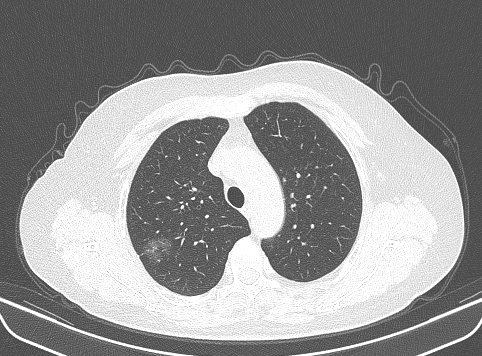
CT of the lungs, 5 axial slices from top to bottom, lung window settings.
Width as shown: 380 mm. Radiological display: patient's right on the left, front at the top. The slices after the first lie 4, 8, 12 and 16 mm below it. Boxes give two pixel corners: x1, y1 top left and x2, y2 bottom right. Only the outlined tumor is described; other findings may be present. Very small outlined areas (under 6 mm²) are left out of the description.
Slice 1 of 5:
A nodule is seen within the upper right lung, with aerated lung around it, toward the back; it measures about 22 x 20 mm here.
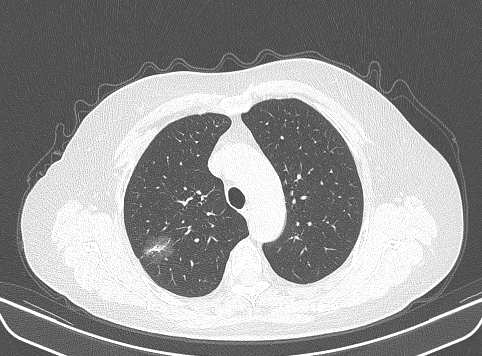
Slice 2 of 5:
It measures about 26 x 22 mm on this slice.
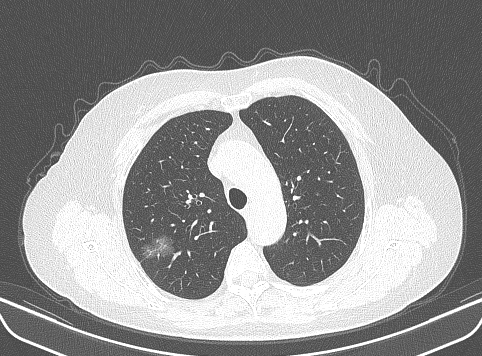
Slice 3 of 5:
The nodule measures about 26 by 17 mm here.
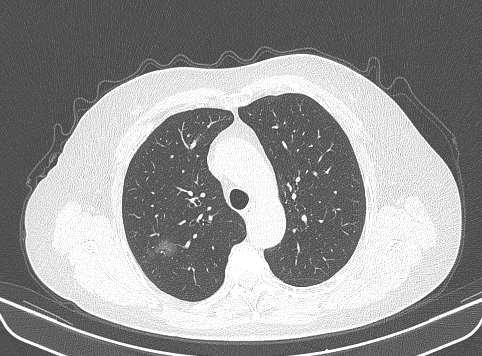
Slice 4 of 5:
The nodule measures about 20 x 13 mm here.
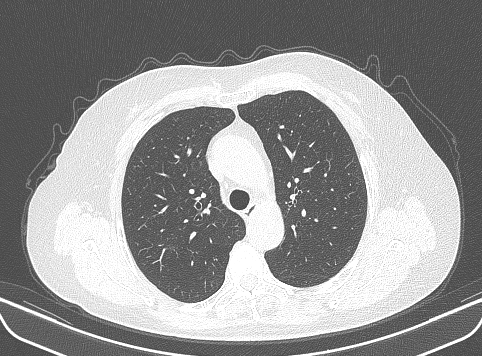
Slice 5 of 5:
There is a nodule within the right lung, with aerated lung around it, toward the back, measuring about 7 x 6 mm on this slice. This slice lies near the lower end of the tumor. Its bounding box is x1=167 y1=244 x2=174 y2=249.
Summary: Nodule measuring 2.6 x 2.2 cm on its widest slice and 21 mm from top to bottom, volume about 5 mL. Primary lung cancer should be considered.